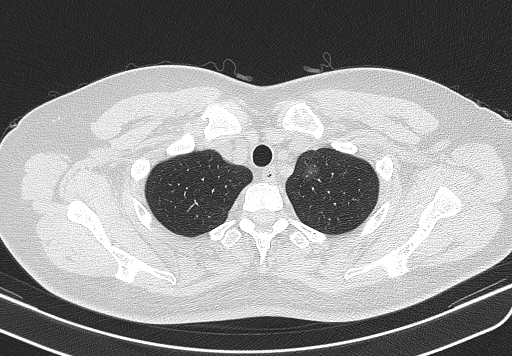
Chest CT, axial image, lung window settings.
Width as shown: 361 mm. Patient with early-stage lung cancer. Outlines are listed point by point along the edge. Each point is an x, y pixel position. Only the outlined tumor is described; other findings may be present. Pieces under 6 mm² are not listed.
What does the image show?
A nodule is seen within the upper left lung; it measures about 12 x 10 mm here. This is the known early-stage lung cancer.
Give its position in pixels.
Outline: 310,163 312,163 316,167 317,173 312,178 309,179 304,175 304,169 307,168.